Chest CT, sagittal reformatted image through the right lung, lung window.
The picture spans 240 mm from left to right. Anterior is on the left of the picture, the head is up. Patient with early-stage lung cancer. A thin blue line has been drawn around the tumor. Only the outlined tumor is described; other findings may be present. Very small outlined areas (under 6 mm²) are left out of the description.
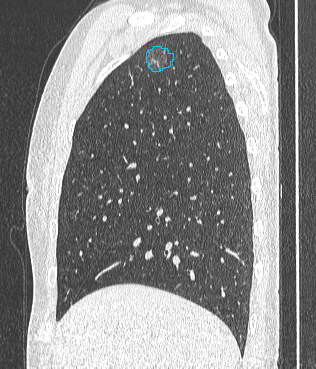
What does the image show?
There is a nodule within the upper right lung, with aerated lung around it, measuring about 2.0 x 1.8 cm on this plane. This is the known early-stage lung cancer.